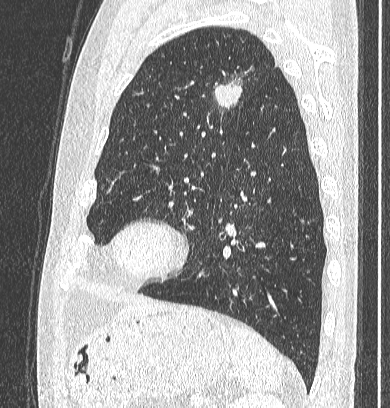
CT of the chest, sagittal reconstruction through the left lung, lung window (level -600, width 1500 HU).
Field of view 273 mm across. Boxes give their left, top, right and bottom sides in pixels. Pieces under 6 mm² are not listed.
- Findings: Solid mass in the upper left lung, surrounded by aerated lung, about 3.8 x 2.4 cm in this plane.
- Position: It lies within left=213, top=66, right=249, bottom=116.
- Impression: Primary lung cancer should be considered.